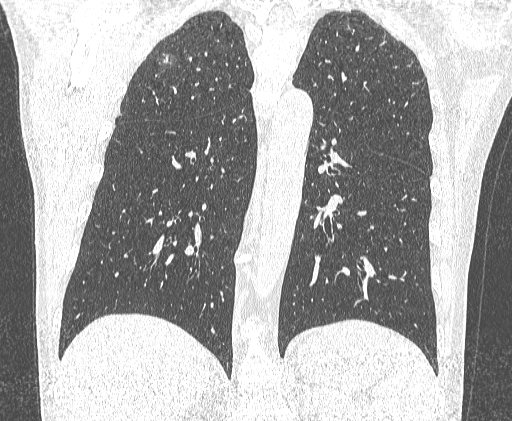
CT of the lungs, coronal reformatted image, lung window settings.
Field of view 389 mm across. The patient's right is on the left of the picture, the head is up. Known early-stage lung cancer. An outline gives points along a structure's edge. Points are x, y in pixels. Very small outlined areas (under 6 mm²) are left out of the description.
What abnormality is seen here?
There is a nodule in the upper right lung, surrounded by aerated lung, measuring about 1.6 x 1.4 cm on this plane. In keeping with the known early-stage lung cancer.
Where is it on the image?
Its edge follows 161,50 169,50 169,53 173,55 174,57 174,60 176,63 169,69 166,70 163,69 161,62 158,61 158,55 161,53.